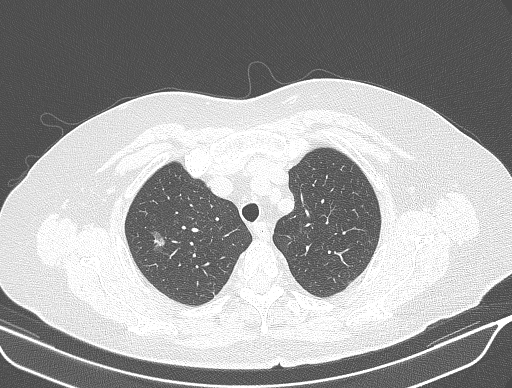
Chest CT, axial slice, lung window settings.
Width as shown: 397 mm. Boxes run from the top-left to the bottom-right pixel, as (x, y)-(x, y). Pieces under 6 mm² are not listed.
On this image: Nodule within the upper right lung, with aerated lung around it, about 1.5 x 1.2 cm in this plane. It lies within (151, 231)-(165, 249).
Impression: Suspicious for primary lung cancer.